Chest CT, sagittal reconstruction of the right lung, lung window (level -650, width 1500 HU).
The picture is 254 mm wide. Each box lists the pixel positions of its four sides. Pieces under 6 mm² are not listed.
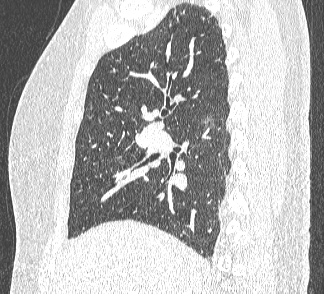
FINDINGS: There is a nodule in the mid right lung, toward the back, measuring about 1.6 x 1.2 cm on this plane. Its bounding box is left=200, top=112, right=214, bottom=129.
Conclusion: Concerning for primary lung cancer.